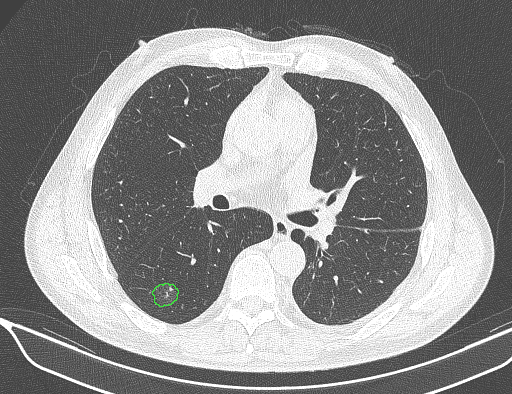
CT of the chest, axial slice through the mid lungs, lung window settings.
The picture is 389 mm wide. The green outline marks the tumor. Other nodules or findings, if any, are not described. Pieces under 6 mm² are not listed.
Findings: There is a ground-glass nodule in the mid right lung, surrounded by aerated lung, posteriorly, measuring about 19 x 16 mm on this slice.
Impression: Primary lung cancer should be considered.